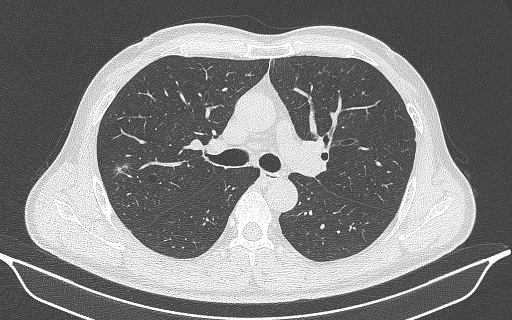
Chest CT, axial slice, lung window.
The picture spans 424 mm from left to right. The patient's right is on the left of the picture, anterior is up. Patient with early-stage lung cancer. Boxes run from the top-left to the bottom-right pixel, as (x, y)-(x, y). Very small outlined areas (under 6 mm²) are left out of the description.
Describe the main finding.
There is a nodule within the right lung, with aerated lung around it, measuring about 16 by 12 mm on this slice. In keeping with the known early-stage lung cancer.
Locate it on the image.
Location on the image: (114, 163)-(129, 180).